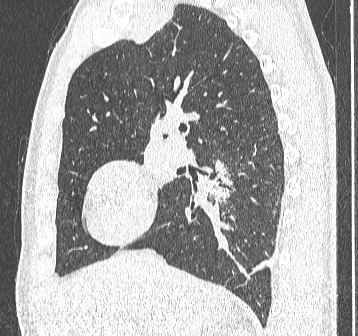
CT of the lungs, sagittal reconstruction of the right lung, lung window.
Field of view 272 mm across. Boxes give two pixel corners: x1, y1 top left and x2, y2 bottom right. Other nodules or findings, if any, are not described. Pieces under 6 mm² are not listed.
{"findings": "Nodule in the right lung, about 35 x 20 mm in this plane.", "position": "x1=209 y1=159 x2=233 y2=204.", "impression": "Concerning for primary lung cancer."}